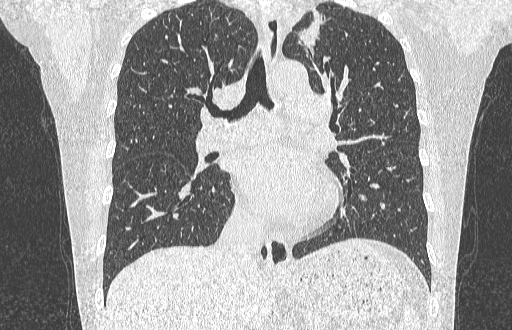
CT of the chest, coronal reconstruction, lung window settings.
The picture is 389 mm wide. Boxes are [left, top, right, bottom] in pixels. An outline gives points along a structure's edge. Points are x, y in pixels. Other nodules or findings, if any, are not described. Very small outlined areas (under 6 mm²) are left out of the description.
Findings: The outlined tumor is cut in two separate parts on this plane. The tumor lies in the upper left lung. Part 1 measures about 32 by 19 mm. Part 2 measures about 6 by 4 mm. Part 1. Outline: 315,13 321,14 321,17 324,20 324,23 322,27 320,28 321,30 320,36 315,40 315,52 309,53 305,52 303,42 298,41 296,33 300,31 300,28 304,28 308,24 313,23 314,20 312,16. Part 2. Location on the image: [309, 56, 313, 62].
Impression: Primary lung cancer should be considered.